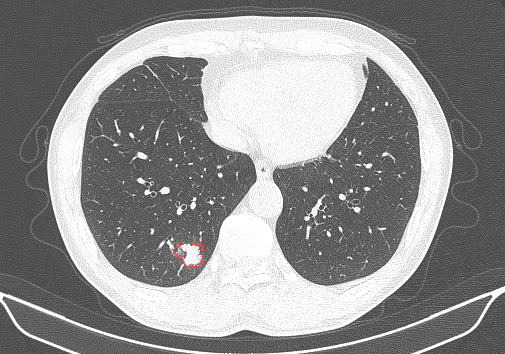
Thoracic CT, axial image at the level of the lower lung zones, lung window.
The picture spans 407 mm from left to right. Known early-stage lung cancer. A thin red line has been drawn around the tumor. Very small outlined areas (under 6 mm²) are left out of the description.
This slice shows a solid lesion in the lower right lung, surrounded by aerated lung, toward the back, about 2.4 x 2.0 cm. In keeping with the known early-stage lung cancer.